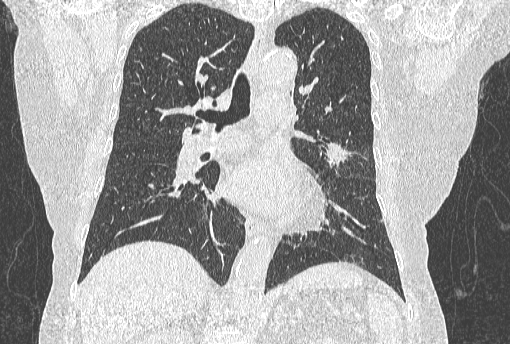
CT of the chest, coronal reformat, lung window settings.
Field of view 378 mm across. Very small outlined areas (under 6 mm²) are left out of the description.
Solid nodule within the mid left lung, with aerated lung around it, about 2.2 x 1.8 cm in this plane. Suspicious for primary lung cancer.